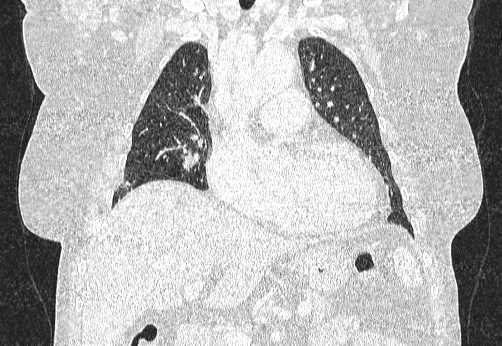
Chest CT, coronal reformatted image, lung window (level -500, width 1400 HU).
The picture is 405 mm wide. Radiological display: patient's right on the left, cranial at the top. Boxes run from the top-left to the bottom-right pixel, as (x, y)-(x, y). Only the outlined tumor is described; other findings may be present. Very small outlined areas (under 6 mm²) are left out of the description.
This plane shows a nodule in the lower right lung, surrounded by aerated lung, about 1.7 x 1.4 cm. It lies within (181, 150)-(196, 170). Primary lung cancer should be considered.